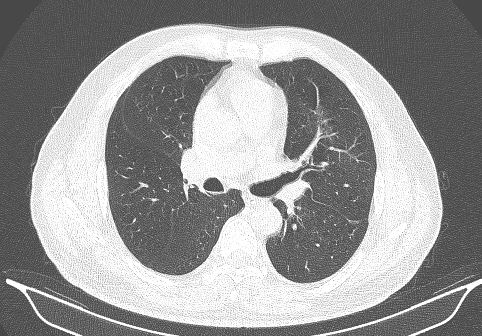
CT of the chest, axial slice, lung window (level -700, width 1500 HU).
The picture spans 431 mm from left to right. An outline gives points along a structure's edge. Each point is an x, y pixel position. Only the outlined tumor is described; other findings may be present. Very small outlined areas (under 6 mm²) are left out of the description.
FINDINGS: This slice shows a nodule in the mid left lung, surrounded by aerated lung, toward the back, about 10 by 6 mm. This slice lies near the upper end of the tumor. Outline: (354, 219) (357, 219) (359, 221) (359, 223) (357, 225) (350, 224) (349, 222) (350, 220).